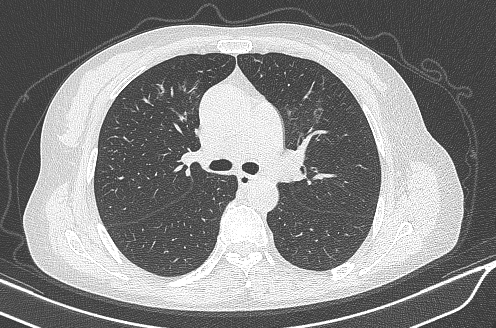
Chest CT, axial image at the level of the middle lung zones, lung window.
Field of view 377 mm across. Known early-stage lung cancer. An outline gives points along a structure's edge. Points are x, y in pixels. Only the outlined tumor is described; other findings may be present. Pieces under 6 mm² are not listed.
A nodule is seen in the mid left lung, surrounded by aerated lung, toward the front; it measures about 18 x 11 mm here. Outline: (319, 104) (323, 106) (322, 108) (325, 111) (324, 116) (321, 119) (323, 122) (323, 125) (321, 127) (317, 125) (317, 123) (312, 117) (313, 108). This is the known early-stage lung cancer.